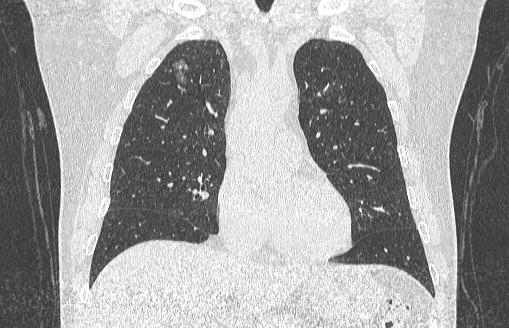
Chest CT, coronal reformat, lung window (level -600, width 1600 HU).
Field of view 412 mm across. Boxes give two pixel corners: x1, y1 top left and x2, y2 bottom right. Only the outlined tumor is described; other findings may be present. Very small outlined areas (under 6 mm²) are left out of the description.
Nodule within the upper right lung, with aerated lung around it, about 20 by 14 mm in this plane. Its bounding box is x1=173 y1=61 x2=189 y2=82. Concerning for primary lung cancer.